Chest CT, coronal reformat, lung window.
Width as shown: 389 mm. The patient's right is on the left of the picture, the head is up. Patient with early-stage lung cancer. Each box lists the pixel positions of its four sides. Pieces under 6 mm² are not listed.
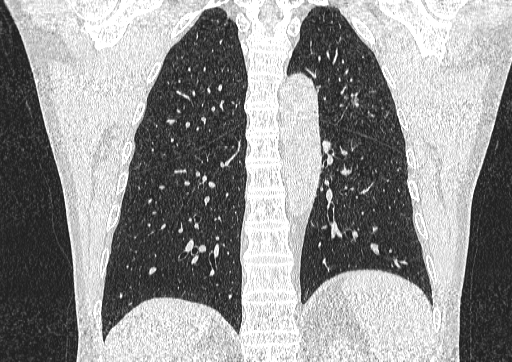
A nodule is seen in the left lung, surrounded by aerated lung; it measures about 11 x 9 mm here. This plane passes near the tumor's edge. Its bounding box is left=352, top=92, right=361, bottom=104.